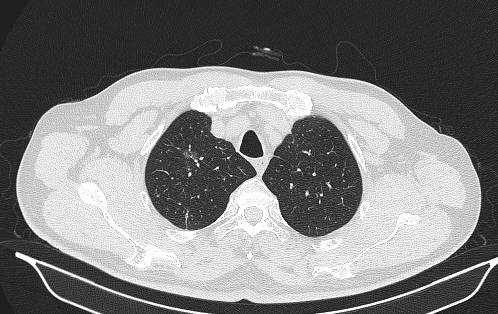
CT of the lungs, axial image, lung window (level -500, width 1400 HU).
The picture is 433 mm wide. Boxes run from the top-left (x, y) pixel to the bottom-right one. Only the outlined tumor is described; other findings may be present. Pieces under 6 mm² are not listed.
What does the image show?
There is a nodule within the upper right lung, with aerated lung around it, measuring about 14 x 14 mm on this slice. Primary lung cancer should be considered.
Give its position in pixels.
It lies within (183, 150) to (197, 164).